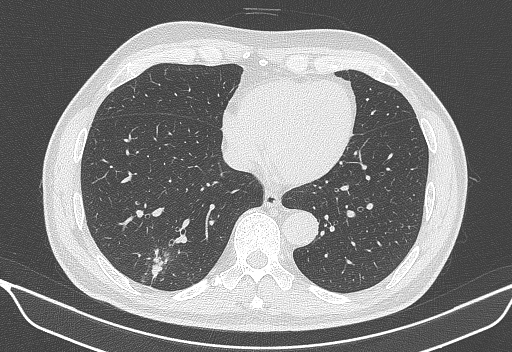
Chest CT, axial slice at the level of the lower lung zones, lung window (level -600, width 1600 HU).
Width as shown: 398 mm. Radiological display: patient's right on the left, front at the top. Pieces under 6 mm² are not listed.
Description: A nodule is seen in the lower right lung, surrounded by aerated lung, posteriorly; it measures about 21 by 14 mm here.
Summary: Concerning for primary lung cancer.